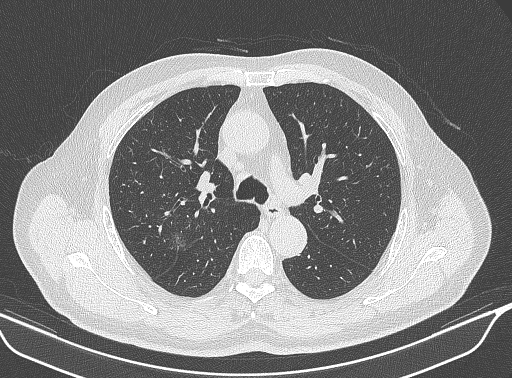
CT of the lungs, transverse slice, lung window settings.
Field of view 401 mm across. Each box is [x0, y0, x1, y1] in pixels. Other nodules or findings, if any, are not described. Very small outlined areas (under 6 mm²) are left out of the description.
Findings: A nodule is seen in the right lung, surrounded by aerated lung, toward the back; it measures about 16 x 13 mm here. Its bounding box is [170, 233, 184, 249].
IMPRESSION: Concerning for primary lung cancer.